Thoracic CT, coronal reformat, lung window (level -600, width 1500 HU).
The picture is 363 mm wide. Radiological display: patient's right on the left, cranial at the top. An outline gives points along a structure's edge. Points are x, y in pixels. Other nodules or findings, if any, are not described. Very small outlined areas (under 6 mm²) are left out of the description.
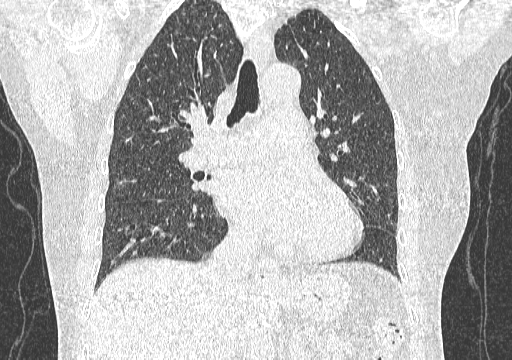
Findings: This plane shows a nodule within the right lung, with aerated lung around it, about 12 by 8 mm. Outline: 123,175 127,176 127,184 125,187 116,187 115,182 118,179 120,179 121,176.
IMPRESSION: Primary lung cancer should be considered.